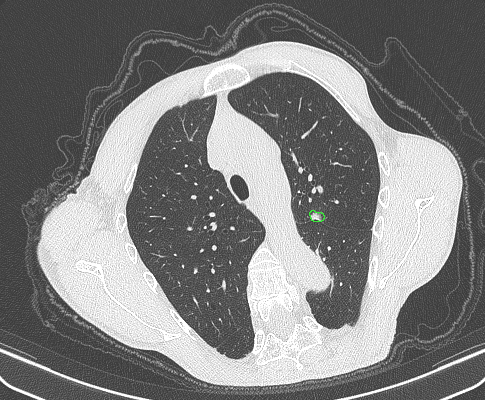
Thoracic CT, transverse slice, lung window (level -600, width 1600 HU).
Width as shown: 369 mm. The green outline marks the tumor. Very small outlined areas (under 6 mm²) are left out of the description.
A nodule is seen in the upper left lung, surrounded by aerated lung; it measures about 11 x 7 mm here. Concerning for primary lung cancer.